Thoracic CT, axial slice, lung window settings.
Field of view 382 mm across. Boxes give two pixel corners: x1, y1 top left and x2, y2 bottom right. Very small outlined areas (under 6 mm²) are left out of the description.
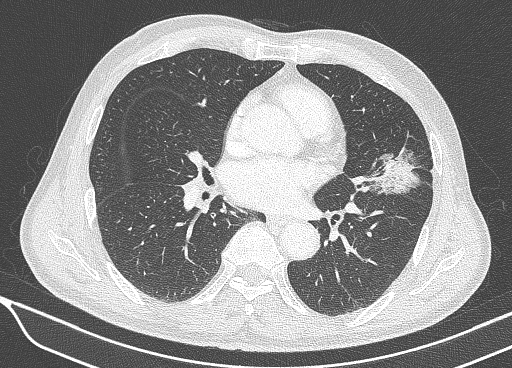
{"findings": "Mass within the left lung, with aerated lung around it, about 43 x 37 mm in this plane.", "position": "Its bounding box is x1=366 y1=149 x2=418 y2=194.", "impression": "Primary lung cancer should be considered."}